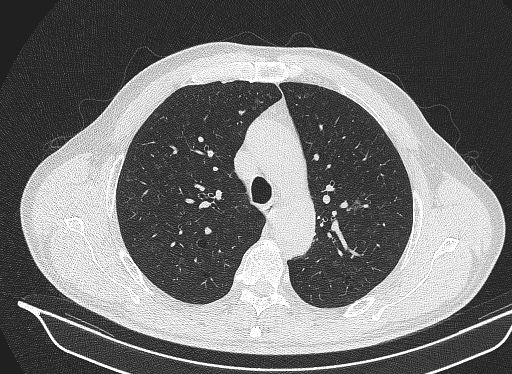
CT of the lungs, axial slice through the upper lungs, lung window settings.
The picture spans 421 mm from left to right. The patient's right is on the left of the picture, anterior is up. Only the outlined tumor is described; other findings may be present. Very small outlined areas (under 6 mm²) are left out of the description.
A nodule is seen in the upper left lung, surrounded by aerated lung; it measures about 17 by 13 mm here. Concerning for primary lung cancer.